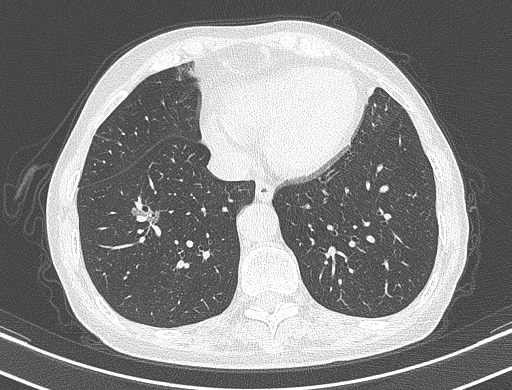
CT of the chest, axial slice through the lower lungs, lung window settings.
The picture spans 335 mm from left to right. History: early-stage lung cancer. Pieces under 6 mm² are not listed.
Findings: A nodule is seen in the lower right lung, surrounded by aerated lung; it measures about 1.9 x 1.6 cm here.
Impression: In keeping with the known early-stage lung cancer.